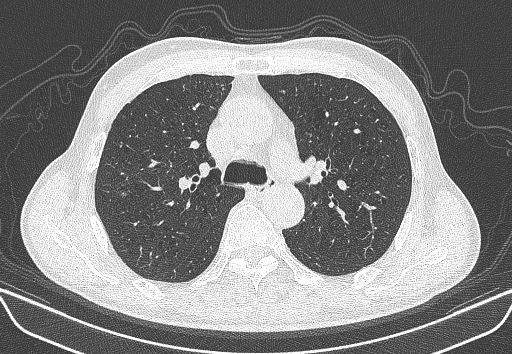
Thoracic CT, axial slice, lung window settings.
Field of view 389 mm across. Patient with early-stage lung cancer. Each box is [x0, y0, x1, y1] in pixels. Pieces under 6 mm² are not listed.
Findings: A nodule is seen within the right lung, with aerated lung around it; it measures about 8 x 5 mm here. The tumor is larger on the slices below. It lies within [119, 191, 128, 197].